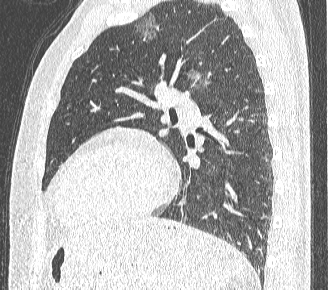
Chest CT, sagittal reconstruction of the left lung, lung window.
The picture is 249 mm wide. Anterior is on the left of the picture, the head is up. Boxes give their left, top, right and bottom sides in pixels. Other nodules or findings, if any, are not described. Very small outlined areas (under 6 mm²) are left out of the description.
Findings: Nodule in the upper left lung, surrounded by aerated lung, about 24 by 19 mm in this plane. Location on the image: left=136, top=14, right=159, bottom=42.
IMPRESSION: Concerning for primary lung cancer.